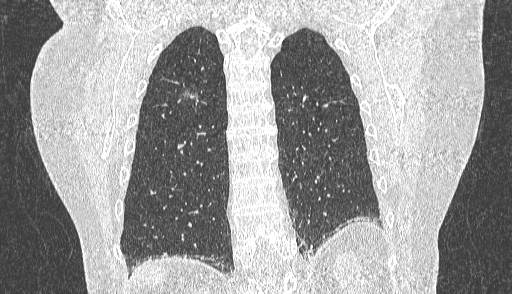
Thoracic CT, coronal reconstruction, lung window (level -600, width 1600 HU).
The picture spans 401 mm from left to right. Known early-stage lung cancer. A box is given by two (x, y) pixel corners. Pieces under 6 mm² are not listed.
FINDINGS: A nodule is seen within the mid right lung, with aerated lung around it; it measures about 15 x 11 mm here. Position: (182, 92)-(198, 105).
Conclusion: In keeping with the known early-stage lung cancer.